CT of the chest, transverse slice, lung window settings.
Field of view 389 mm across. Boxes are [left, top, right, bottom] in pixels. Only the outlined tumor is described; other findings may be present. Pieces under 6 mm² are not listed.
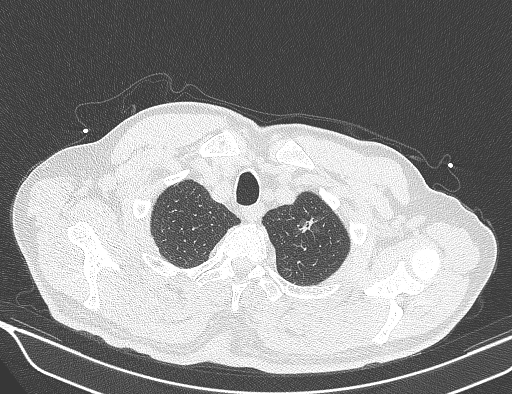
On this image: There is a nodule within the upper left lung, with aerated lung around it, measuring about 2.2 x 1.4 cm on this slice. It lies within [297, 216, 323, 233].
Summary: Concerning for primary lung cancer.